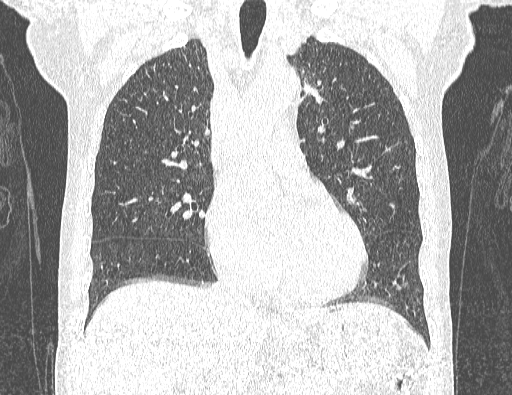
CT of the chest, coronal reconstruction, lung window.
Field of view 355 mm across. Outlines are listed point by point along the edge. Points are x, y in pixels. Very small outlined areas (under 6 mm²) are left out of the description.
A nodule is seen within the upper left lung; it measures about 10 x 9 mm here. Only the margin of the tumor lies in this plane. Outline: 306,82 312,82 314,84 315,91 313,91 312,93 306,93.